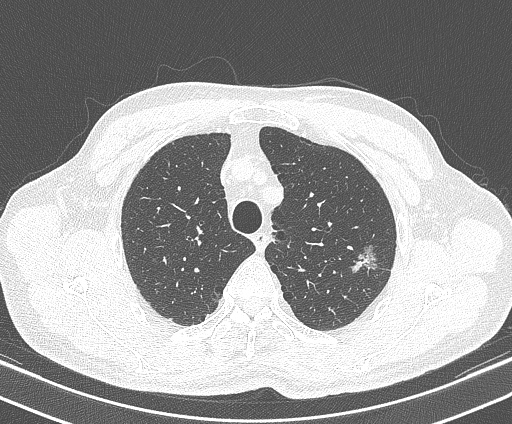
CT of the lungs, axial slice through the upper lungs, lung window (level -700, width 1500 HU).
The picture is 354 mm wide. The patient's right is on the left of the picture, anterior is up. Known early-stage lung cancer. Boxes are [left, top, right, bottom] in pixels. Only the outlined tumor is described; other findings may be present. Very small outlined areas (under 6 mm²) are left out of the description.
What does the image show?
This slice shows a nodule within the upper left lung, with aerated lung around it, about 2.3 x 1.7 cm. In keeping with the known early-stage lung cancer.
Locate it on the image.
Position: [352, 245, 377, 271].